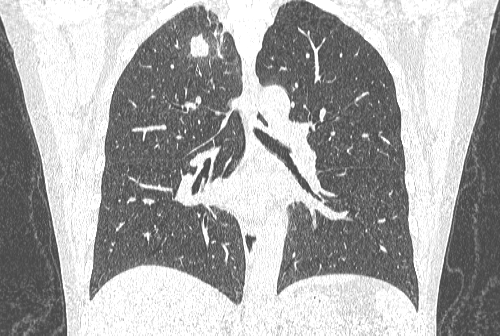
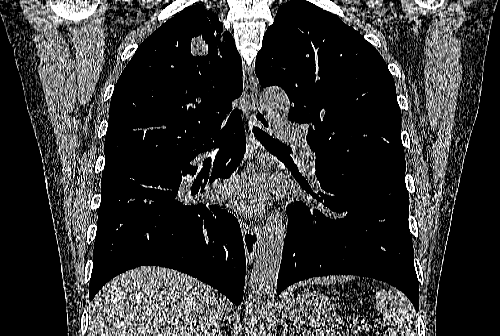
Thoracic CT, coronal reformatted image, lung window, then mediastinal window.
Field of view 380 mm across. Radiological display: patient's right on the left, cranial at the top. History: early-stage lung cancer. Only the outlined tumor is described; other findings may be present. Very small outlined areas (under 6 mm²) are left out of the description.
- Findings: This plane shows a lesion in the upper right lung, surrounded by aerated lung, about 21 x 19 mm.
- Appearance: It has a median attenuation of about 20 HU.
- Impression: In keeping with the known early-stage lung cancer.